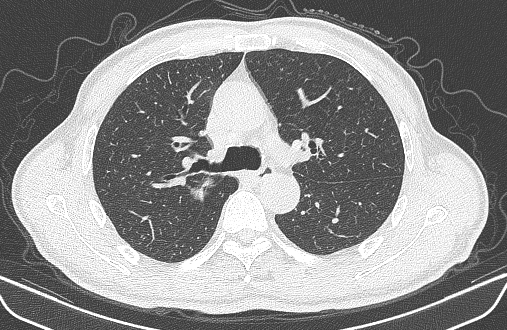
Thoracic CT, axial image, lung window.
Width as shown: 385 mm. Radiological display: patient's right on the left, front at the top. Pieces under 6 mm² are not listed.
{"findings": "A nodule is seen within the right lung; it measures about 21 by 14 mm here.", "impression": "Suspicious for primary lung cancer."}